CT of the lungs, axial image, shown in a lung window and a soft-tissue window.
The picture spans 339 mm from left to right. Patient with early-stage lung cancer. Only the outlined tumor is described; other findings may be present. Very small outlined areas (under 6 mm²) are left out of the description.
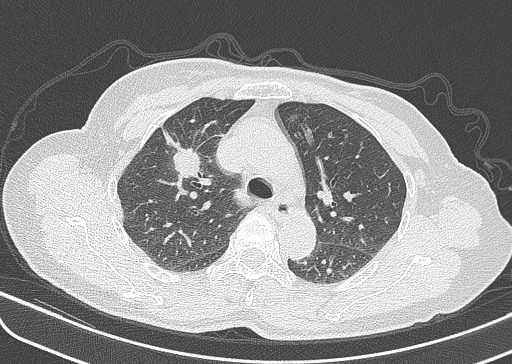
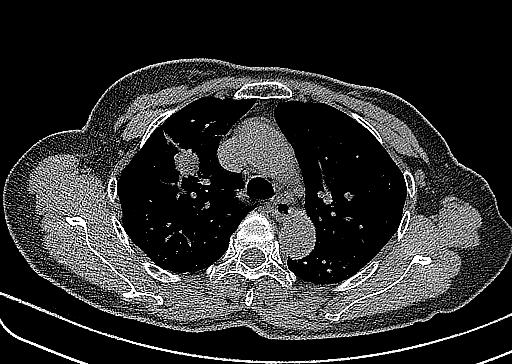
{"findings": "Solid lesion within the right lung, with aerated lung around it, about 2.3 x 2.0 cm in this plane.", "appearance": "It has a median CT number of about 15 HU.", "impression": "In keeping with the known early-stage lung cancer."}